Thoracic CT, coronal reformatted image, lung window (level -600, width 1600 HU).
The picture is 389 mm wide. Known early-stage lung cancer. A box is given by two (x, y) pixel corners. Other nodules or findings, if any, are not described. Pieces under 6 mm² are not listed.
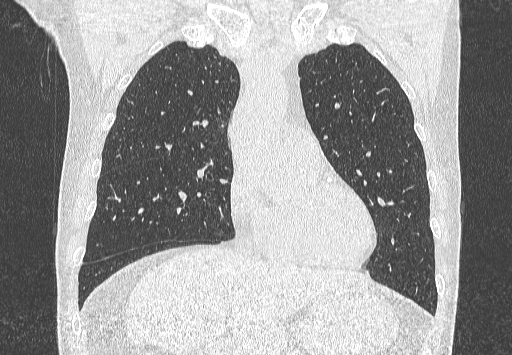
This plane shows a nodule in the mid right lung, about 9 x 7 mm. Only the margin of the tumor lies in this plane. It lies within (218, 122)-(226, 133).